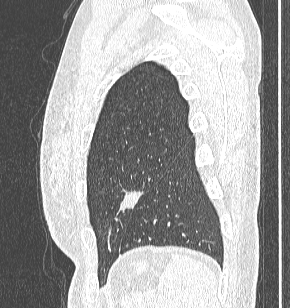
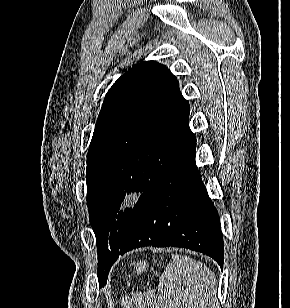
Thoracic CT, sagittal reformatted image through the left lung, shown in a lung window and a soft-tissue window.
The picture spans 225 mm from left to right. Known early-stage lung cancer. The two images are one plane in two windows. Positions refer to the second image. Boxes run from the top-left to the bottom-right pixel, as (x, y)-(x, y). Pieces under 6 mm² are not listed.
Findings: Nodule within the lower left lung, with aerated lung around it, about 2.4 x 1.5 cm in this plane. It lies within (120, 190)-(142, 212).
Conclusion: In keeping with the known early-stage lung cancer.